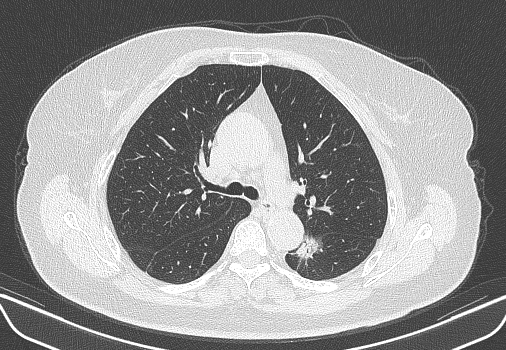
CT of the chest, axial slice, lung window settings.
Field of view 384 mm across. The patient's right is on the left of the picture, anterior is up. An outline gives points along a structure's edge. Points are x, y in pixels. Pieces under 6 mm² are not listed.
{"findings": "This slice shows a solid nodule in the left lung, posteriorly, about 22 by 18 mm.", "position": "Its edge follows 305,236 308,236 309,238 311,236 314,236 317,241 320,240 321,247 323,250 321,253 318,251 314,252 312,254 313,257 312,259 308,260 305,260 303,258 299,259 296,252 299,246 303,243 302,240.", "impression": "Concerning for primary lung cancer."}